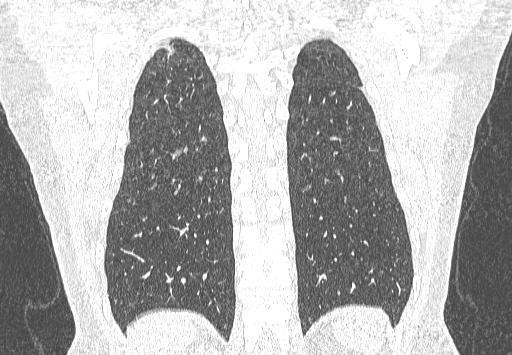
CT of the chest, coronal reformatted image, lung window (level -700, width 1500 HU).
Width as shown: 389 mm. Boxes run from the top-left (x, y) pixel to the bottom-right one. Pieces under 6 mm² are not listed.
On this image: Nodule in the upper right lung, about 11 x 8 mm in this plane. Location on the image: (166, 45) to (174, 58).
Impression: Concerning for primary lung cancer.